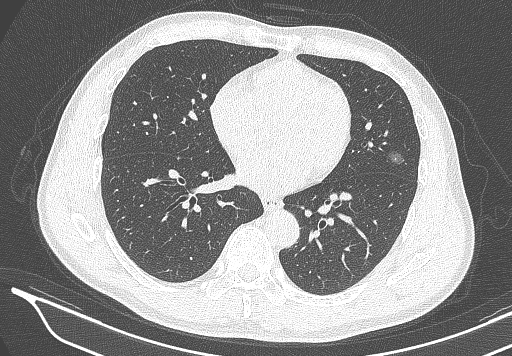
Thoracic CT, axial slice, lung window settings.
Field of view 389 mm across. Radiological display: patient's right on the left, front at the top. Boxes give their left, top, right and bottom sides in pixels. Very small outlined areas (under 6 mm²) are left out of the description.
A nodule is seen within the lower left lung, with aerated lung around it; it measures about 1.4 x 1.0 cm here. It lies within left=387, top=151, right=403, bottom=164. Primary lung cancer should be considered.